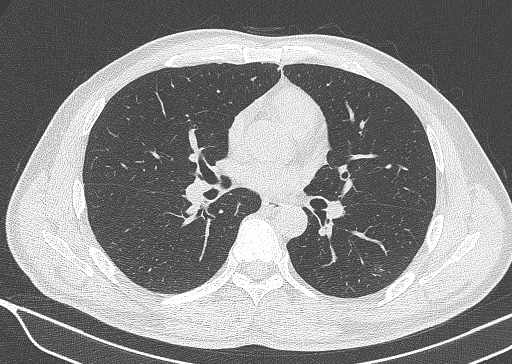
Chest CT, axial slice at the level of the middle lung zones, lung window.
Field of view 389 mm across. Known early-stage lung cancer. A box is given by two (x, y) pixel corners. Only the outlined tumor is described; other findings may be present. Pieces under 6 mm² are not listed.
FINDINGS: There is a nodule in the mid left lung, surrounded by aerated lung, posteriorly, measuring about 10 x 8 mm on this slice. It lies within (371, 264)-(380, 275).
Impression: In keeping with the known early-stage lung cancer.